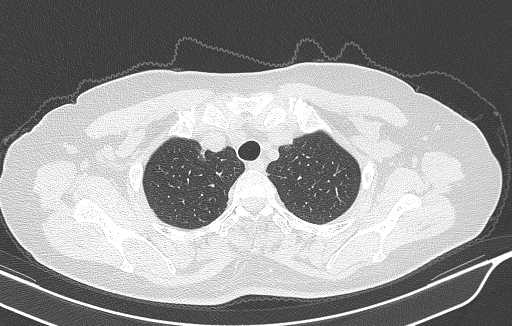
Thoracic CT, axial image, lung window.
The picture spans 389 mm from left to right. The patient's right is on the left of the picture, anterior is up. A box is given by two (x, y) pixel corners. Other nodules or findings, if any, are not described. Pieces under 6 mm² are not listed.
{"findings": "This slice shows a nodule in the upper right lung, surrounded by aerated lung, about 12 by 7 mm.", "position": "(198, 151)-(208, 164).", "impression": "Suspicious for primary lung cancer."}